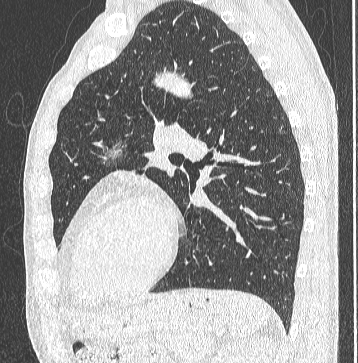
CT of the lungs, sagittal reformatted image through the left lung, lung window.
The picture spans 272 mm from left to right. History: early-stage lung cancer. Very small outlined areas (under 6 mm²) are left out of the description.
Findings: A nodule is seen within the mid left lung, with aerated lung around it, toward the front; it measures about 2.4 x 1.8 cm here.
IMPRESSION: This is the known early-stage lung cancer.